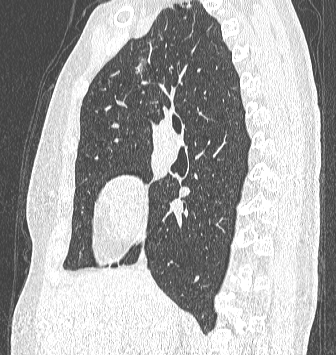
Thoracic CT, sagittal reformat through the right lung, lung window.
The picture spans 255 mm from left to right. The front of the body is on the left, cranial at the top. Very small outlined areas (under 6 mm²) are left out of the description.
{"findings": "There is a nodule within the upper right lung, with aerated lung around it, anteriorly, measuring about 15 by 12 mm on this plane.", "impression": "Suspicious for primary lung cancer."}